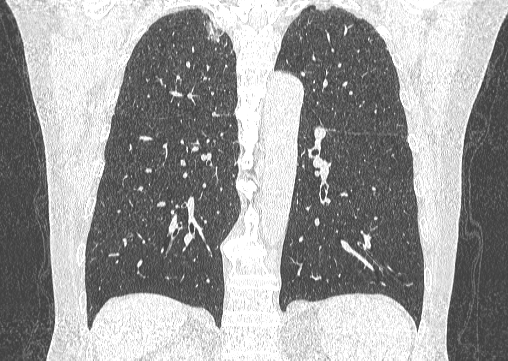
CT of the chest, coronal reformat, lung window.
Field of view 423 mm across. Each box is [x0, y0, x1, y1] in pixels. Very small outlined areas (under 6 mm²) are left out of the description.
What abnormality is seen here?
Lesion within the upper right lung, about 2.0 x 1.2 cm in this plane. This plane passes near the tumor's edge.
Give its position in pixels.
It lies within [206, 23, 222, 43].